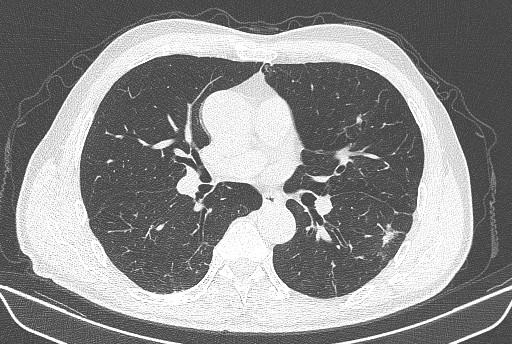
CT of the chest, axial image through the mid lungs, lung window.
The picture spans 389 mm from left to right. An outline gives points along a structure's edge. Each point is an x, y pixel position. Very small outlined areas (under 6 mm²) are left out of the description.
FINDINGS: This slice shows a nodule in the mid left lung, surrounded by aerated lung, toward the back, about 24 x 13 mm. Its edge follows 389,224 397,233 397,236 390,242 392,244 390,242 388,244 391,249 389,247 388,248 389,253 386,255 387,249 380,244 383,241 381,236 384,229 385,230 385,227.
Impression: Primary lung cancer should be considered.